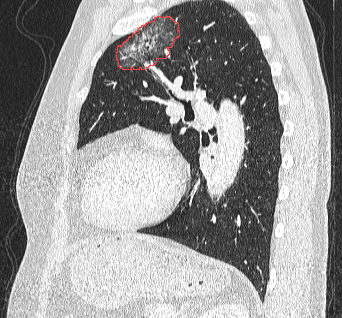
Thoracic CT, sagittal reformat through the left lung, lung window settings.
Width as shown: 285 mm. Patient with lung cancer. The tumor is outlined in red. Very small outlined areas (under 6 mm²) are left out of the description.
Findings: This plane shows a mass within the upper left lung, anteriorly, about 60 x 33 mm.
IMPRESSION: In keeping with the known lung cancer.